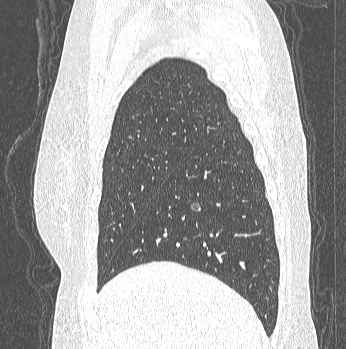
CT of the lungs, sagittal reformatted image through the right lung, lung window settings.
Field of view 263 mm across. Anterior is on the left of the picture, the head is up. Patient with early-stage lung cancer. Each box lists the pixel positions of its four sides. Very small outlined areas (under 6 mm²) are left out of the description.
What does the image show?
Nodule within the lower right lung, with aerated lung around it, about 12 by 8 mm in this plane. This is the known early-stage lung cancer.
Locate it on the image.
It lies within left=187, top=203, right=201, bottom=212.